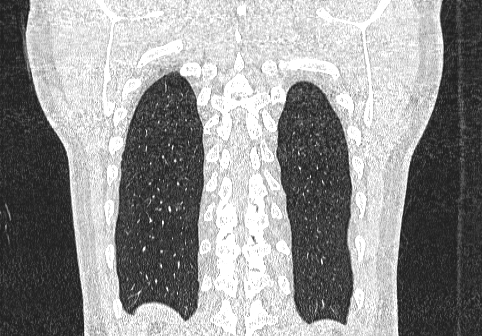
Thoracic CT, coronal reformatted image, lung window.
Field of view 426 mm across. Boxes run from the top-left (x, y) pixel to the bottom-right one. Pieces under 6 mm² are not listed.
Description: Nodule in the lower right lung, surrounded by aerated lung, about 10 x 8 mm in this plane. This plane passes near the tumor's edge. Location on the image: (176, 204) to (186, 211).